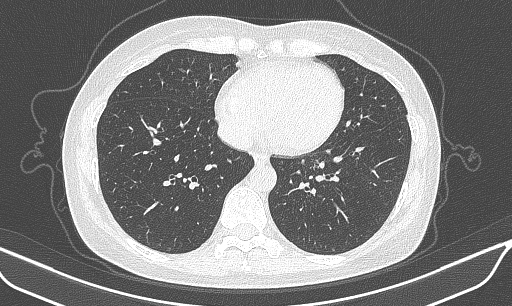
Thoracic CT, 6 axial slices from top to bottom, lung window (level -650, width 1500 HU).
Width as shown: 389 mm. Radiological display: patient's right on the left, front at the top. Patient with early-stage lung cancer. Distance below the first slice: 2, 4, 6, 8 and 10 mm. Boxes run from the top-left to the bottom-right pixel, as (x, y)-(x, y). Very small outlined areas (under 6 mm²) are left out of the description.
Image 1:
There is a nodule within the lower left lung, with aerated lung around it, measuring about 8 by 7 mm on this slice. Position: (366, 177)-(375, 185).
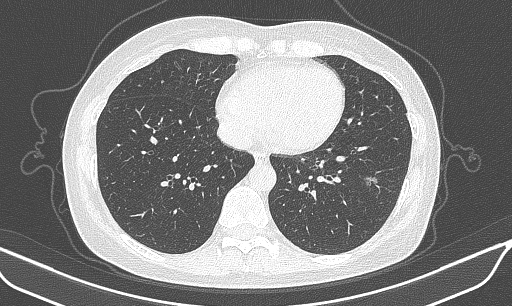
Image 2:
At this level it is about 9 x 9 mm. Position: (365, 176)-(376, 186).
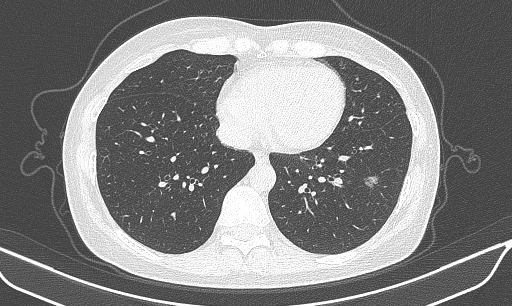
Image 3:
At this level it is about 12 by 10 mm. Its bounding box is (364, 175)-(378, 187).
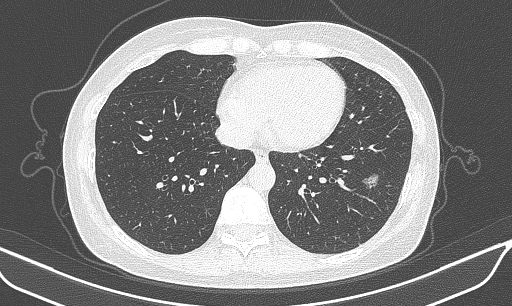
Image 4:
At this level it is about 1.4 x 1.0 cm. Location on the image: (363, 174)-(379, 188).
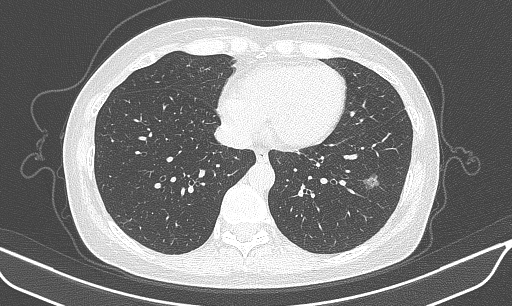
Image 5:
The nodule measures about 13 x 12 mm here. Location on the image: (363, 174)-(379, 189).
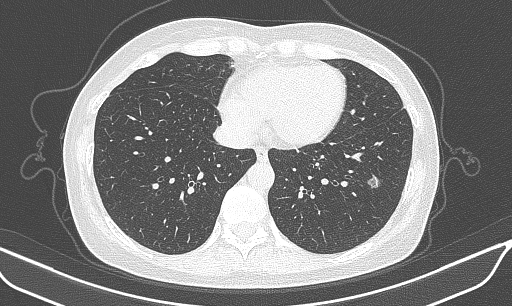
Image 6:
The nodule measures about 14 x 11 mm here. Its bounding box is (364, 175)-(381, 188).
Conclusion: The nodule measures 1.3 x 1.2 cm at its widest and spans 14 mm craniocaudally. This is the known early-stage lung cancer.